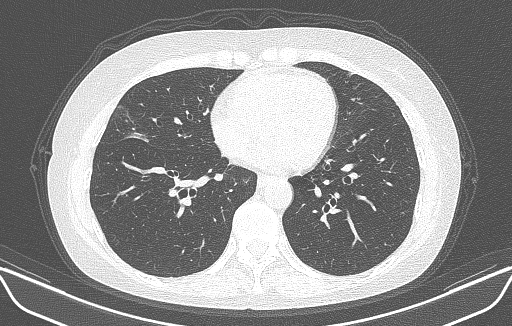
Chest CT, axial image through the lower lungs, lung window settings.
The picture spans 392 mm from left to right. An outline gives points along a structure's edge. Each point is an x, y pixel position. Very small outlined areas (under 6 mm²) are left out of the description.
- Findings: A nodule is seen within the lower right lung, with aerated lung around it; it measures about 20 by 8 mm here. The tumor is larger on the slices above.
- Position: Its edge follows 129,133 141,133 143,135 146,135 147,139 143,140 138,138 129,139 122,138 123,134.